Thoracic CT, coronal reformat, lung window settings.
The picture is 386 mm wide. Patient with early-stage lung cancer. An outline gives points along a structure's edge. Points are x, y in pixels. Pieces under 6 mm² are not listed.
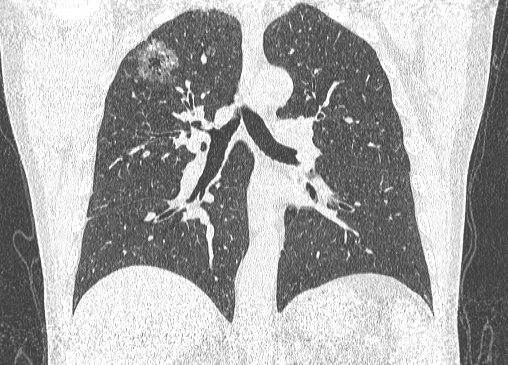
- Findings: A mass is seen in the upper right lung, surrounded by aerated lung; it measures about 3.7 x 3.6 cm here.
- Position: 156,39 165,41 168,45 171,45 171,48 175,53 179,54 178,65 174,70 176,72 176,78 172,82 150,82 147,78 140,78 140,76 137,74 137,51 142,50 148,41 155,41.
- Impression: In keeping with the known early-stage lung cancer.